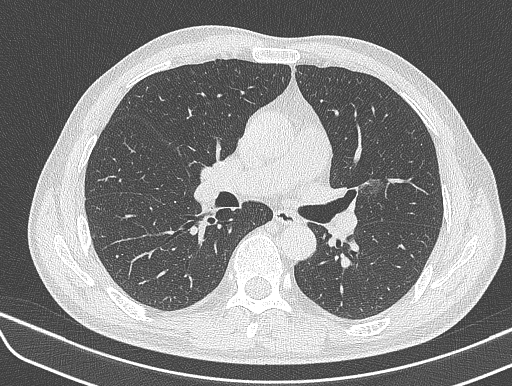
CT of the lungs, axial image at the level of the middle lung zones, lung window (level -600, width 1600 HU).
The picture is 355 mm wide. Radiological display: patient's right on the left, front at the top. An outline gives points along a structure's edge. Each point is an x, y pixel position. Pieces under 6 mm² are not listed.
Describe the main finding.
There is a pure ground-glass nodule in the mid left lung, surrounded by aerated lung, measuring about 20 x 13 mm on this slice. Primary lung cancer should be considered.
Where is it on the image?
Its outline runs through 381,179 386,180 386,187 380,190 375,197 368,196 362,193 363,185 366,182 370,180.